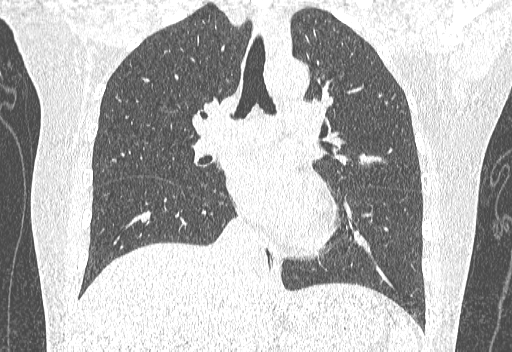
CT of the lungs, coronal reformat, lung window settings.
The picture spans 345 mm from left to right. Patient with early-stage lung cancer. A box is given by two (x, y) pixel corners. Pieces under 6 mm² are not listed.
FINDINGS: Nodule within the mid left lung, with aerated lung around it, about 12 by 9 mm in this plane. Location on the image: (357, 156)-(373, 168).
Summary: This is the known early-stage lung cancer.